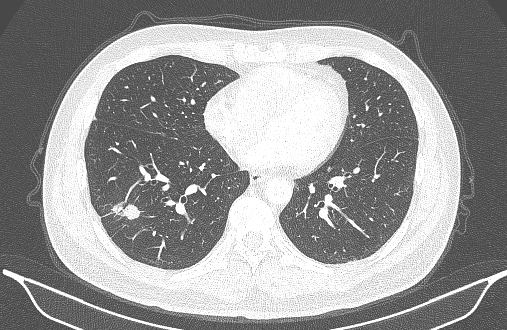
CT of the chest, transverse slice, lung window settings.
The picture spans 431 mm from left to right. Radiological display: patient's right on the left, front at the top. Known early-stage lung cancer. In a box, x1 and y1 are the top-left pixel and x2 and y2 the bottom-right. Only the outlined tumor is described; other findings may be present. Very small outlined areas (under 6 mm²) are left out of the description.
A solid nodule is seen within the lower right lung, with aerated lung around it, posteriorly; it measures about 2.5 x 1.4 cm here. Location on the image: x1=111 y1=202 x2=139 y2=220. This is the known early-stage lung cancer.